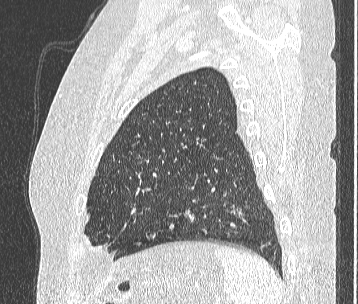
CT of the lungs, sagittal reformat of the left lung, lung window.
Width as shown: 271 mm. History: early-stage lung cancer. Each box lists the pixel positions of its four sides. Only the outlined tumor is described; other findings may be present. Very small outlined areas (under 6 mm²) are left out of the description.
FINDINGS: Nodule within the lower left lung, with aerated lung around it, toward the back, about 1.8 x 1.0 cm in this plane. Position: left=229, top=205, right=252, bottom=216.
Impression: This is the known early-stage lung cancer.